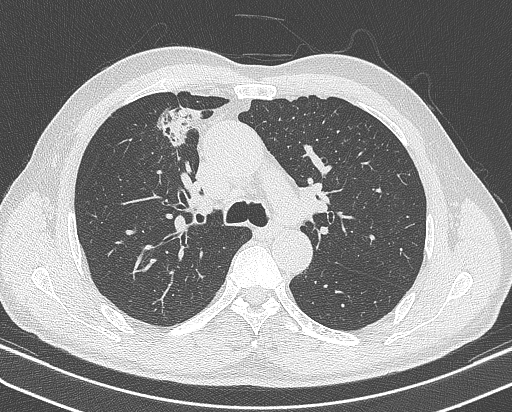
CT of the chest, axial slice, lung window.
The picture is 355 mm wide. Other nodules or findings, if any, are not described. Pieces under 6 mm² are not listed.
On this image: A solid mass is seen within the right lung, with aerated lung around it, toward the front; it measures about 33 by 28 mm here.
Summary: Suspicious for primary lung cancer.